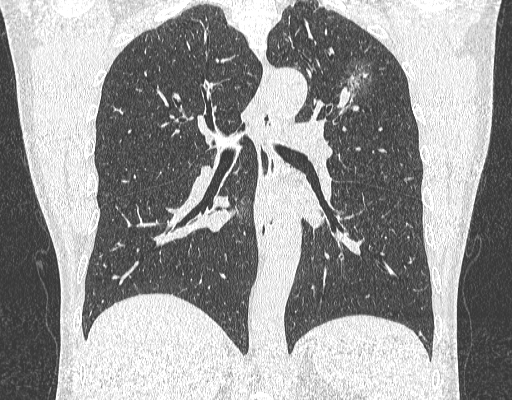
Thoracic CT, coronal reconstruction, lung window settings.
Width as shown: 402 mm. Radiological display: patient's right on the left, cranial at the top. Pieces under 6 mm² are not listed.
{"findings": "There is a mass in the upper left lung, surrounded by aerated lung, measuring about 4.2 x 2.4 cm on this plane.", "impression": "Concerning for primary lung cancer."}